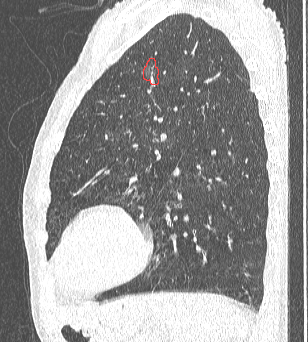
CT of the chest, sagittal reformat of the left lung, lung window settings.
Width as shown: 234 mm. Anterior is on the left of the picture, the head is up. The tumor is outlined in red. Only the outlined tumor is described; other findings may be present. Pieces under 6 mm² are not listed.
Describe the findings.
This plane shows a nodule in the upper left lung, surrounded by aerated lung, about 20 by 12 mm. Concerning for primary lung cancer.